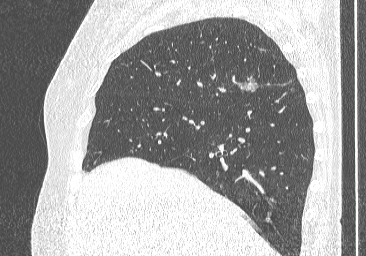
Thoracic CT, sagittal reconstruction of the right lung, lung window.
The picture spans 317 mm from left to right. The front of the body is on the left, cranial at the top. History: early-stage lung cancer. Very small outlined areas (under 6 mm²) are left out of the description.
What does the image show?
There is a nodule in the right lung, surrounded by aerated lung, posteriorly, measuring about 1.8 x 1.7 cm on this plane. In keeping with the known early-stage lung cancer.